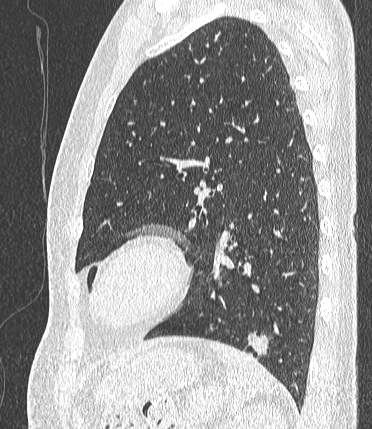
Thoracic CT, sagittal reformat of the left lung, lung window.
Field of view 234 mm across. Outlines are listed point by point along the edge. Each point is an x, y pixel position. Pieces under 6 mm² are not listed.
There is a solid nodule in the lower left lung, surrounded by aerated lung, posteriorly, measuring about 1.9 x 1.4 cm on this plane. Its edge follows (250, 332) (262, 332) (265, 337) (268, 337) (269, 342) (267, 355) (259, 355) (257, 354) (256, 350) (249, 346) (248, 336). Suspicious for primary lung cancer.